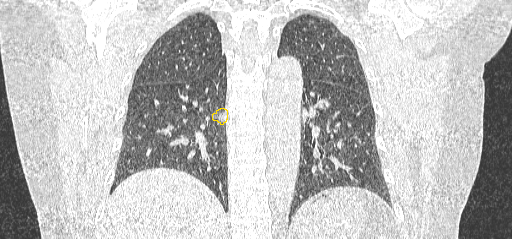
Thoracic CT, coronal reformatted image, lung window.
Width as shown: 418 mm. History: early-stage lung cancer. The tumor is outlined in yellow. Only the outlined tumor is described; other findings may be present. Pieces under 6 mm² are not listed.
- Findings: Solid nodule within the mid right lung, about 13 by 11 mm in this plane.
- Impression: In keeping with the known early-stage lung cancer.